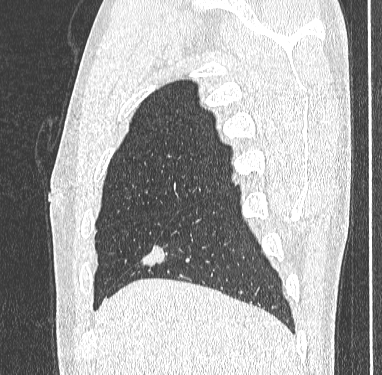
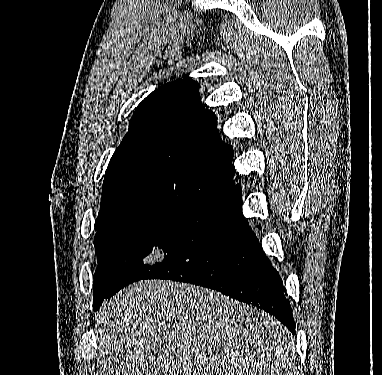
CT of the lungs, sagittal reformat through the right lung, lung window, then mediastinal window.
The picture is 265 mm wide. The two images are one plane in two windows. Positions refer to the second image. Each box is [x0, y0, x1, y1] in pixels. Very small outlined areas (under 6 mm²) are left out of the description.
- Findings: Solid nodule within the lower right lung, with aerated lung around it, about 18 by 15 mm in this plane.
- Appearance: It has a median density of about 35 HU.
- Position: [141, 244, 163, 266].
- Impression: Suspicious for primary lung cancer.